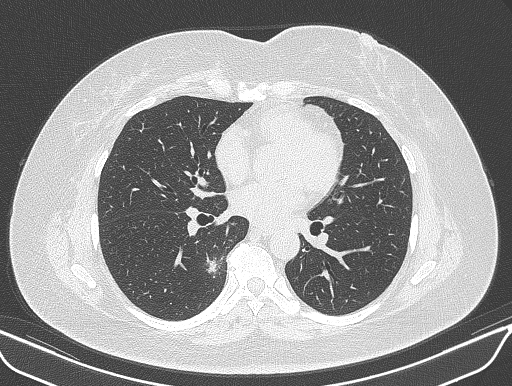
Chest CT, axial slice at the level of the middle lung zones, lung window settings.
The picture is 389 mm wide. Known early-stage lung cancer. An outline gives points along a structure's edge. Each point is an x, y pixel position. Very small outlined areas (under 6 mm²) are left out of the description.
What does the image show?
There is a nodule within the mid right lung, toward the back, measuring about 15 x 14 mm on this slice. This is the known early-stage lung cancer.
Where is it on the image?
Its edge follows 211,256 219,258 223,262 221,266 222,268 217,273 212,273 205,269 206,262.